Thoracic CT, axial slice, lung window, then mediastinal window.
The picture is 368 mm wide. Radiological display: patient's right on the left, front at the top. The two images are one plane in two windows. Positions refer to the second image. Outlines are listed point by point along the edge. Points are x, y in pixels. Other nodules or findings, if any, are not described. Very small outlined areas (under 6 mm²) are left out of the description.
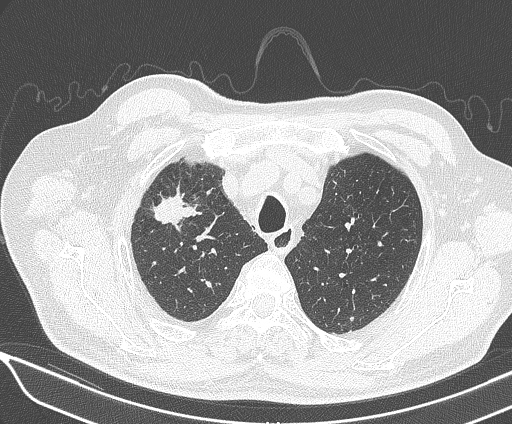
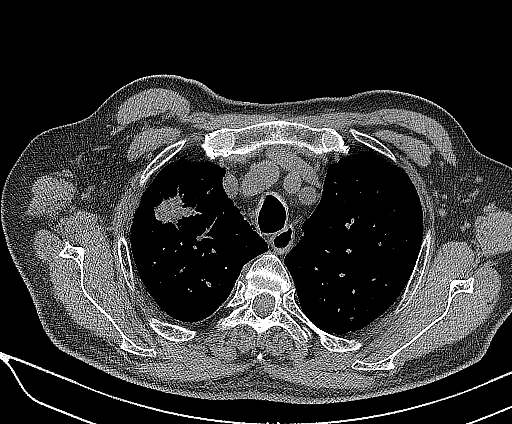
On this image: A solid nodule is seen in the upper right lung, surrounded by aerated lung; it measures about 30 by 22 mm here. Its outline runs through (176, 195) (183, 199) (190, 207) (194, 208) (194, 211) (192, 212) (191, 216) (188, 219) (184, 220) (178, 225) (170, 223) (165, 225) (161, 221) (156, 219) (154, 208) (155, 206) (161, 204) (163, 199) (169, 199) (170, 197).
Impression: Concerning for primary lung cancer.